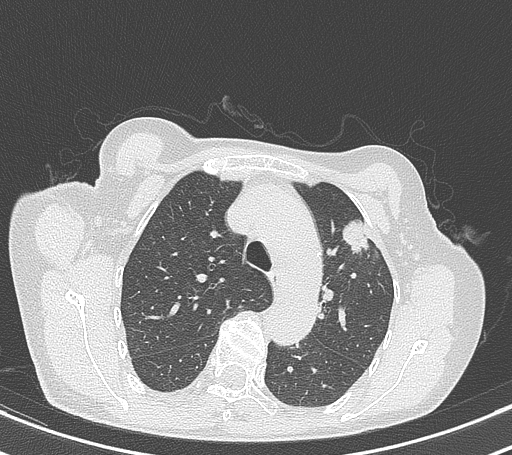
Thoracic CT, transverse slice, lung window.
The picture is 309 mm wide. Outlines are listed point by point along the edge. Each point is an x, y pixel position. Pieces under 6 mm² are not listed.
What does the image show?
A solid nodule is seen within the left lung, anteriorly; it measures about 2.1 x 2.0 cm here. Concerning for primary lung cancer.
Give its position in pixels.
Outline: 353,220 359,220 363,222 364,229 369,235 367,240 370,245 367,248 363,248 363,253 359,252 353,254 352,250 348,246 346,248 345,247 341,237 343,235 341,229 342,226.